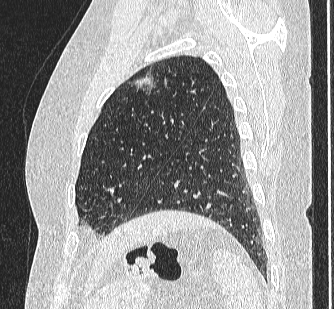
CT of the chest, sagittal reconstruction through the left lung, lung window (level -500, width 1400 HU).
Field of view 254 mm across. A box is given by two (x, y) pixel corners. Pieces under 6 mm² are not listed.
On this image: There is a nodule in the left lung, surrounded by aerated lung, measuring about 16 x 16 mm on this plane. Position: (135, 74)-(154, 94).
IMPRESSION: Concerning for primary lung cancer.